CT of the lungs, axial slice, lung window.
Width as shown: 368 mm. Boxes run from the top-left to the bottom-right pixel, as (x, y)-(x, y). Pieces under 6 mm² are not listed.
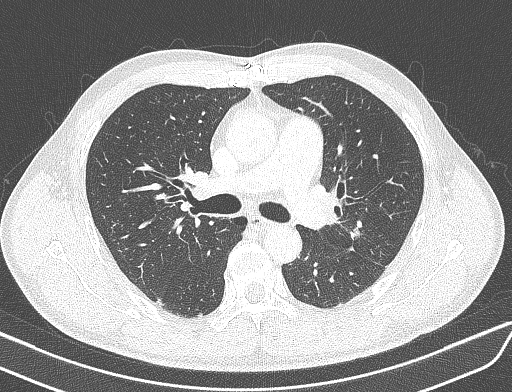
A nodule is seen within the mid left lung, with aerated lung around it; it measures about 10 x 8 mm here. This slice lies near the lower end of the tumor. Position: (349, 226)-(359, 239).